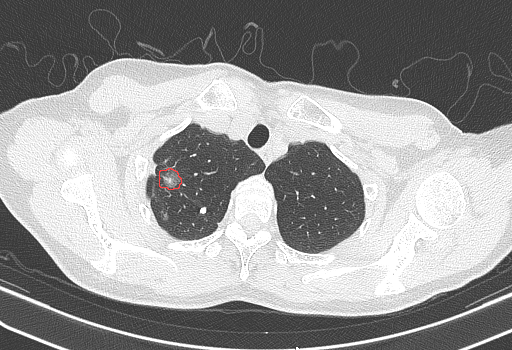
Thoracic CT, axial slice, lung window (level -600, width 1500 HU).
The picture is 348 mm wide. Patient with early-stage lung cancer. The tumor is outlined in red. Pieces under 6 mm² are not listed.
A nodule is seen in the upper right lung, surrounded by aerated lung; it measures about 16 x 14 mm here. This is the known early-stage lung cancer.